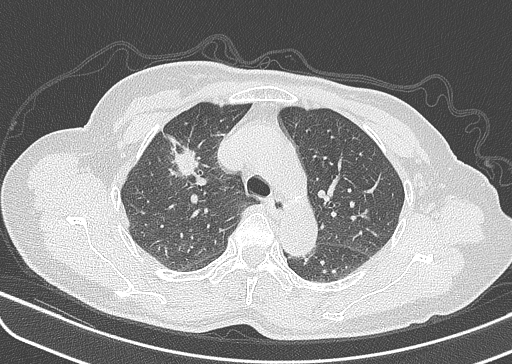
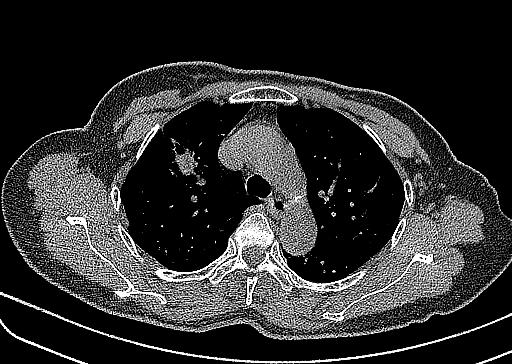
Chest CT, axial image, lung window, then mediastinal window.
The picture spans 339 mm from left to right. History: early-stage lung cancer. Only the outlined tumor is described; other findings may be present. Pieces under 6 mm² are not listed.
This slice shows a solid lesion in the right lung, surrounded by aerated lung, about 20 x 17 mm. It has a median attenuation of about 25 HU. In keeping with the known early-stage lung cancer.